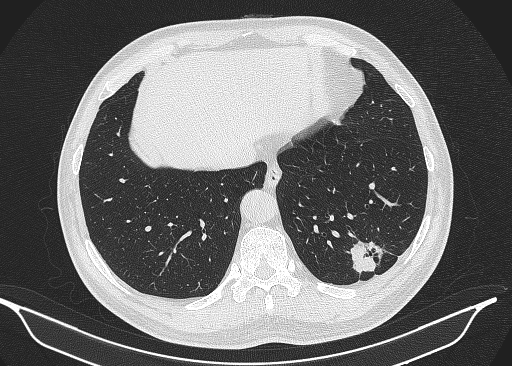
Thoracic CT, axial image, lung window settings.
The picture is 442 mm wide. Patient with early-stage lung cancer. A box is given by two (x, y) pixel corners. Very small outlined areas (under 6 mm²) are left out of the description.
On this image: This slice shows a mass in the lower left lung, surrounded by aerated lung, posteriorly, about 3.2 x 3.1 cm. It lies within (351, 242)-(384, 273).
Conclusion: In keeping with the known early-stage lung cancer.